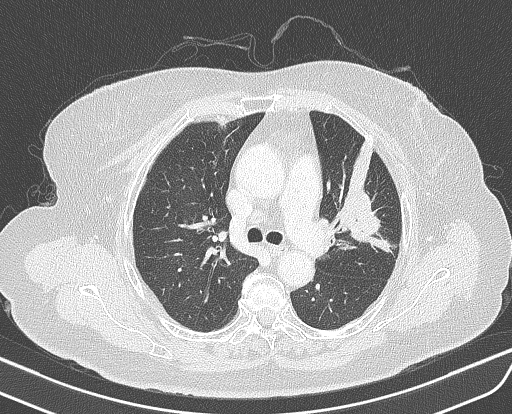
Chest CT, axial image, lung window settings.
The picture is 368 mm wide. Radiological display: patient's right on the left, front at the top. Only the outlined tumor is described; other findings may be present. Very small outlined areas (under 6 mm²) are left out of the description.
- Findings: This slice shows a solid mass in the left lung, about 4.3 x 3.0 cm.
- Impression: Suspicious for primary lung cancer.